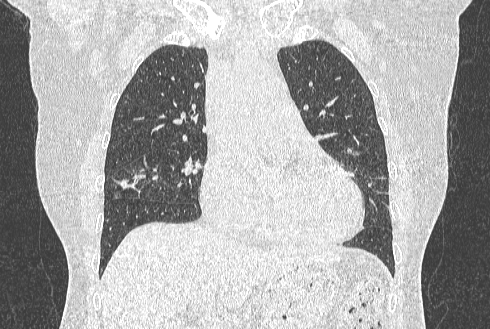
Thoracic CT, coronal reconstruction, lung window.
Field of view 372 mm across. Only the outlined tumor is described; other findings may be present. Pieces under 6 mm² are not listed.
- Findings: A solid nodule is seen within the right lung, with aerated lung around it; it measures about 1.8 x 1.2 cm here.
- Impression: Primary lung cancer should be considered.